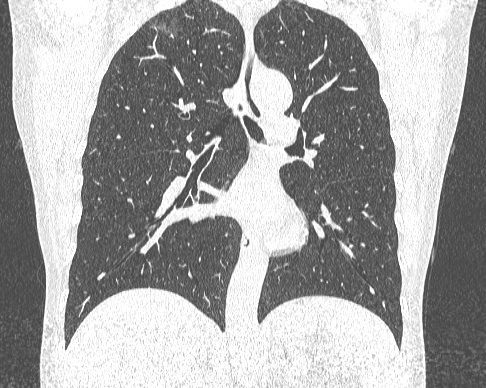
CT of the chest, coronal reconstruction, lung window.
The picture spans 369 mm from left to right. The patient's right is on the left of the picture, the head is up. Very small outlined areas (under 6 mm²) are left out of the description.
Description: A lesion is seen in the upper right lung, surrounded by aerated lung; it measures about 2.1 x 1.5 cm here.
IMPRESSION: Concerning for primary lung cancer.